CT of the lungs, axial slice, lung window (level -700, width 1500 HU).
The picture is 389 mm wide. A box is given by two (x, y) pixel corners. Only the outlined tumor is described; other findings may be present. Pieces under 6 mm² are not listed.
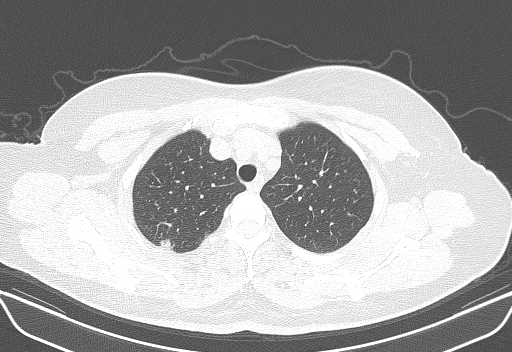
- Findings: The outlined tumor is cut in two separate parts on this slice. The tumor lies within the upper right lung, toward the back. Part 1 measures about 12 by 8 mm. Part 2 measures about 7 by 5 mm.
- Position: Part 1. Its bounding box is (160, 239)-(173, 248). Part 2. Its bounding box is (167, 234)-(175, 239).
- Impression: Concerning for primary lung cancer.